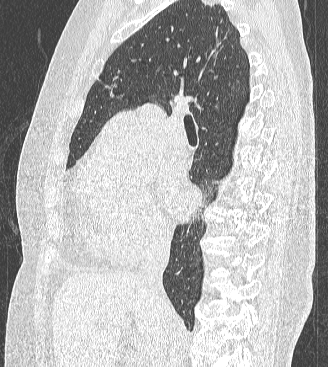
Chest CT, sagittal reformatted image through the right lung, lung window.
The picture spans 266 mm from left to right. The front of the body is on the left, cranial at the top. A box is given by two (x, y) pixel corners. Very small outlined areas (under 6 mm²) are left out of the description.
On this image: This plane shows a lesion in the upper right lung, surrounded by aerated lung, toward the back, about 1.5 x 1.1 cm. This plane passes near the tumor's edge. It lies within (212, 38)-(224, 54).